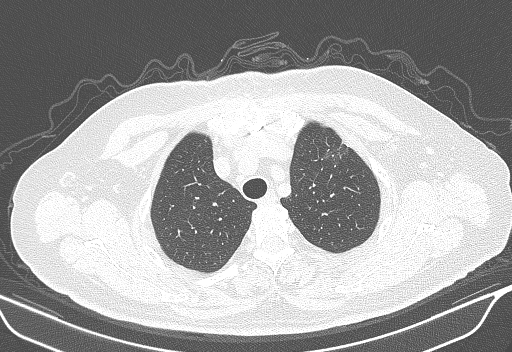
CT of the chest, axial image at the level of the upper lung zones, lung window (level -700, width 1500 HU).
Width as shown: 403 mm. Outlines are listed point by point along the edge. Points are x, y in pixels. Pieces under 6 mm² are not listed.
Findings: Nodule in the upper left lung, surrounded by aerated lung, anteriorly, about 18 x 13 mm in this plane. Its edge follows (336, 146) (341, 147) (343, 149) (344, 153) (341, 158) (338, 160) (339, 161) (336, 163) (334, 164) (331, 162) (327, 163) (325, 157) (328, 155) (327, 151) (333, 150).
IMPRESSION: Primary lung cancer should be considered.